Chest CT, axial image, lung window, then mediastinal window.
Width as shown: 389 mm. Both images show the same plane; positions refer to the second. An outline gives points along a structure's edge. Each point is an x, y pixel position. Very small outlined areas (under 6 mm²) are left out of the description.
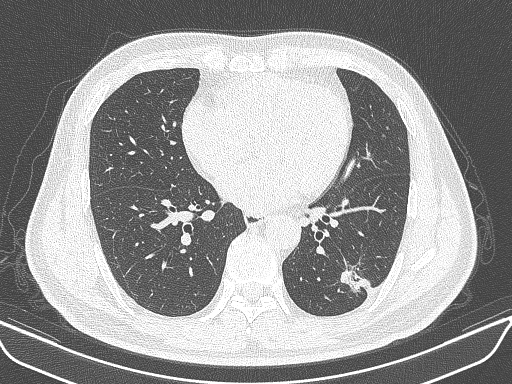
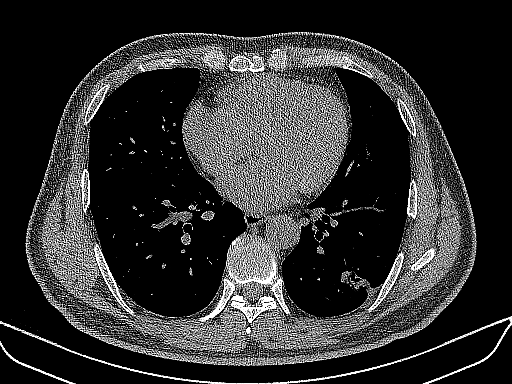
- Findings: There is a nodule within the left lung, with aerated lung around it, toward the back, measuring about 28 by 17 mm on this slice.
- Position: Its edge follows (348, 270) (350, 271) (353, 270) (356, 272) (359, 271) (363, 276) (364, 275) (369, 276) (371, 278) (370, 281) (371, 283) (369, 286) (371, 289) (370, 292) (367, 293) (363, 290) (362, 292) (358, 293) (346, 287) (345, 284) (341, 281) (342, 277) (340, 273) (342, 271).
- Impression: Concerning for primary lung cancer.